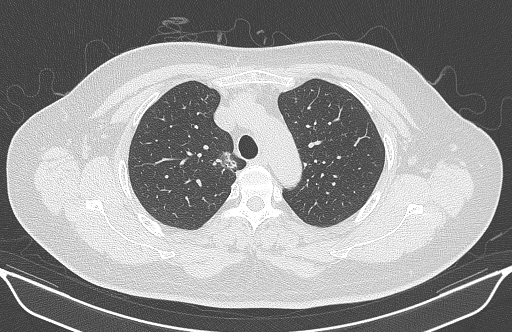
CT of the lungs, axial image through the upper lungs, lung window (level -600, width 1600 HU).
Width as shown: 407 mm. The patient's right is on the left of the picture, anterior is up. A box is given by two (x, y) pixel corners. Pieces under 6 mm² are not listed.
A nodule is seen in the upper right lung; it measures about 17 x 14 mm here. Location on the image: (219, 151)-(236, 171). Concerning for primary lung cancer.